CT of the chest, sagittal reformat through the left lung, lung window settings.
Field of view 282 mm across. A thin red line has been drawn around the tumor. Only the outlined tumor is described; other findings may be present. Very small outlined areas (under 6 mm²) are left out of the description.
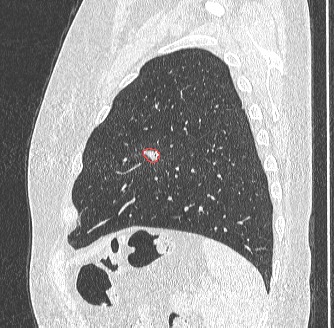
{"findings": "There is a nodule in the mid left lung, surrounded by aerated lung, measuring about 13 x 10 mm on this plane.", "impression": "Primary lung cancer should be considered."}